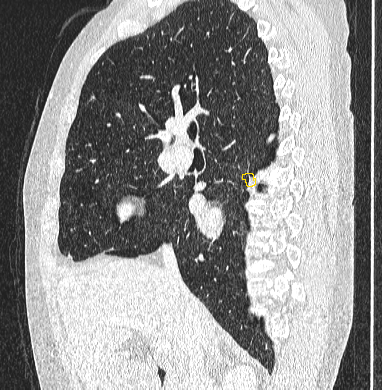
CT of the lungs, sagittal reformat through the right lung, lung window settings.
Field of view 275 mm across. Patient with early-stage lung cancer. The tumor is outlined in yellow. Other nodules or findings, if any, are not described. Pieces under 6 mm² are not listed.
On this image: There is a nodule within the mid right lung, posteriorly, measuring about 10 x 8 mm on this plane. Only the margin of the tumor lies in this plane.